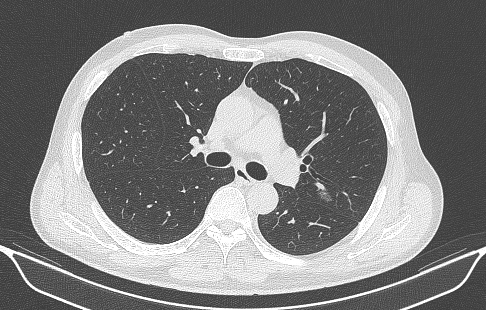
CT of the lungs, axial image at the level of the middle lung zones, lung window (level -600, width 1600 HU).
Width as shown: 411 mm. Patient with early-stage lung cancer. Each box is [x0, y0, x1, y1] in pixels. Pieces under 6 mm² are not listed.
There is a nodule in the mid left lung, surrounded by aerated lung, toward the back, measuring about 1.4 x 1.2 cm on this slice. Position: [318, 189, 333, 202]. In keeping with the known early-stage lung cancer.